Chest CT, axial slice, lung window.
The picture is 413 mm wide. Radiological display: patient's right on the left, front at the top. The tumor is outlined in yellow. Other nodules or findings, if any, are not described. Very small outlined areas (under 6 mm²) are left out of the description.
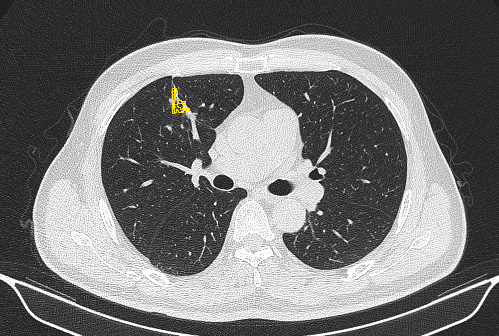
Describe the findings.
The outlined tumor is cut in two separate parts on this slice. The tumor lies in the mid right lung, surrounded by aerated lung, toward the front. Part 1 measures about 20 x 6 mm. Part 2 measures about 12 x 6 mm. This slice lies near the upper end of the tumor.